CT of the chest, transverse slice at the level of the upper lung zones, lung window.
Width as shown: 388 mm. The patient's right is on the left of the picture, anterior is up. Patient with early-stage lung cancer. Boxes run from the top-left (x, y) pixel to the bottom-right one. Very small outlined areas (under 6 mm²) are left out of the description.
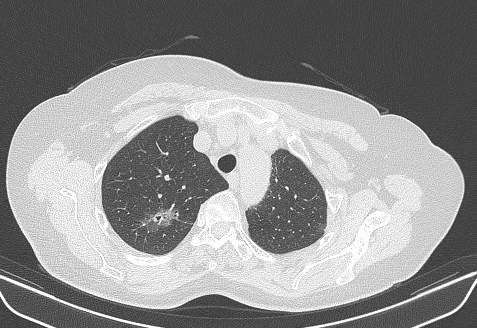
- Findings: There is a mass in the upper right lung, surrounded by aerated lung, posteriorly, measuring about 3.2 x 2.0 cm on this slice.
- Position: (141, 208) to (179, 233).
- Impression: In keeping with the known early-stage lung cancer.